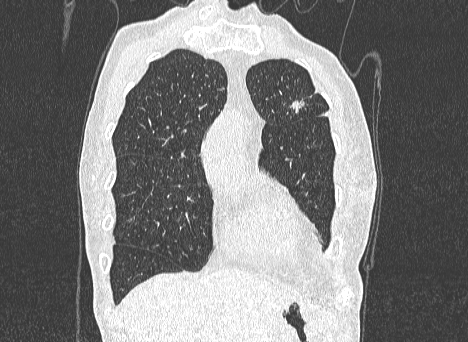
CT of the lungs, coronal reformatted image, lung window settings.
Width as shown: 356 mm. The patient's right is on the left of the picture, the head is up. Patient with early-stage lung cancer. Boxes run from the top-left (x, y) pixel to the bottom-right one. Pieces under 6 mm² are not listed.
On this image: There is a nodule in the left lung, surrounded by aerated lung, measuring about 1.2 x 1.1 cm on this plane. Location on the image: (291, 99) to (303, 110).
Impression: This is the known early-stage lung cancer.